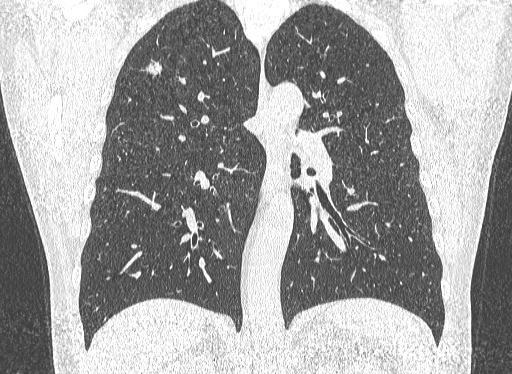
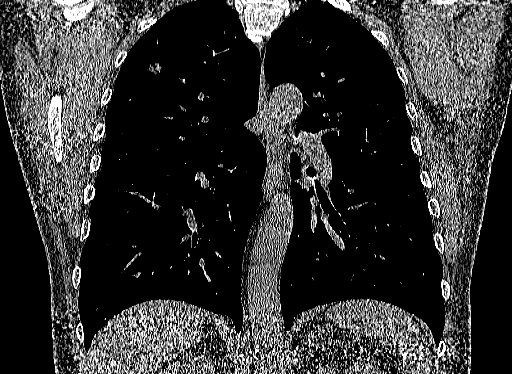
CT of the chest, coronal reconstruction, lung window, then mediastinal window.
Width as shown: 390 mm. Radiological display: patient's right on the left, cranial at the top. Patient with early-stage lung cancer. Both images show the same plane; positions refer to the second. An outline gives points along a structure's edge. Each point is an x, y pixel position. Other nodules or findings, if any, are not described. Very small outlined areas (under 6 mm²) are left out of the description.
On this image: A nodule is seen in the upper right lung, surrounded by aerated lung; it measures about 17 by 16 mm here. Outline: 156,60 161,60 162,78 157,78 155,75 145,73 146,64 150,62 154,63.
Summary: This is the known early-stage lung cancer.